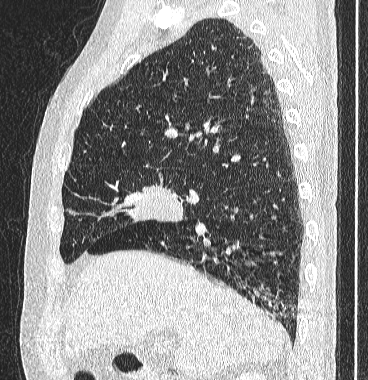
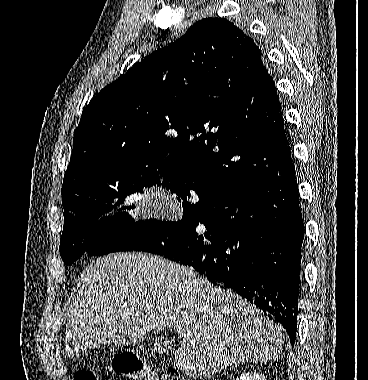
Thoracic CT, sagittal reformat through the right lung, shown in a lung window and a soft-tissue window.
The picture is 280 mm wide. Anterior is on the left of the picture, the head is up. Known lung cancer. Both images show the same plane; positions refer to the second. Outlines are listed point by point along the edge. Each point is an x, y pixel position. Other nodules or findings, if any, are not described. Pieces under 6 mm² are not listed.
Findings: This plane shows a solid mass within the right lung, with aerated lung around it, about 45 by 33 mm. It has a median attenuation of about 20 HU. Its edge follows 150,184 154,184 162,191 175,193 177,199 182,203 182,208 179,211 179,219 167,219 160,221 143,219 135,220 133,223 129,223 126,217 131,211 124,200 129,198 133,188 136,188 139,191 142,188 147,188.
Conclusion: In keeping with the known lung cancer.